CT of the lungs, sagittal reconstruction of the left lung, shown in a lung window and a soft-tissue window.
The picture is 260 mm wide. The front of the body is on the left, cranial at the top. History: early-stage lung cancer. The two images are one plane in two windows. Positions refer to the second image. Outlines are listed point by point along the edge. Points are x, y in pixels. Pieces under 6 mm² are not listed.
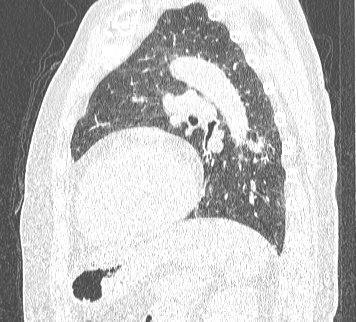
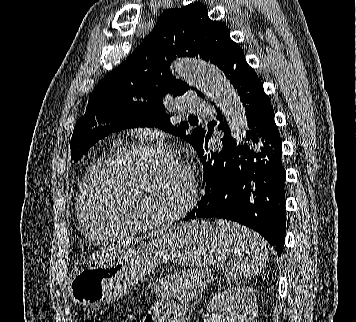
{"findings": "There is a solid nodule in the left lung, toward the back, measuring about 1.7 x 1.4 cm on this plane.", "position": "Its outline runs through (254, 140) (267, 141) (265, 145) (266, 156) (261, 156) (258, 154) (255, 155) (253, 151) (250, 150) (249, 142) (252, 142).", "impression": "This is the known early-stage lung cancer."}